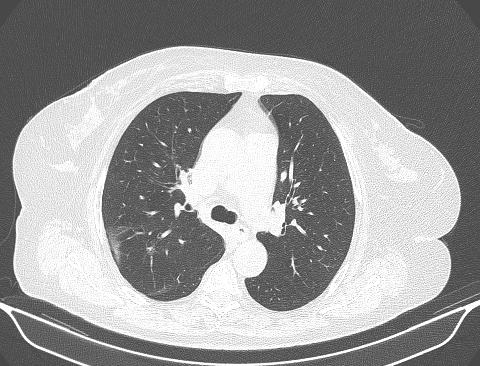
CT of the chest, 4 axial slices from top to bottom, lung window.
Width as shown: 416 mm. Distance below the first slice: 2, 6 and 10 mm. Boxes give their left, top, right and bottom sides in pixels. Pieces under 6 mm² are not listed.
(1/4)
A nodule is seen in the right lung, surrounded by aerated lung, toward the back; it measures about 19 x 13 mm here. It lies within left=146, top=239, right=162, bottom=256.
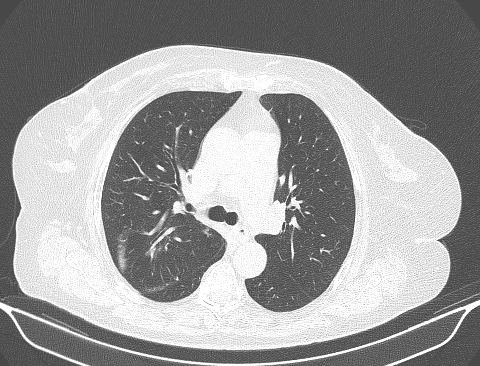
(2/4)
The nodule measures about 22 by 15 mm here. Position: left=145, top=237, right=164, bottom=257.
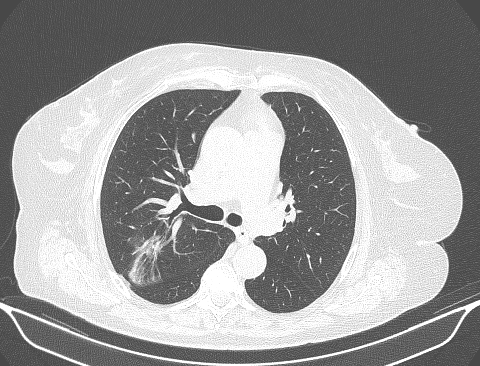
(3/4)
The nodule measures about 2.6 x 2.0 cm here. Its bounding box is left=142, top=234, right=167, bottom=259.
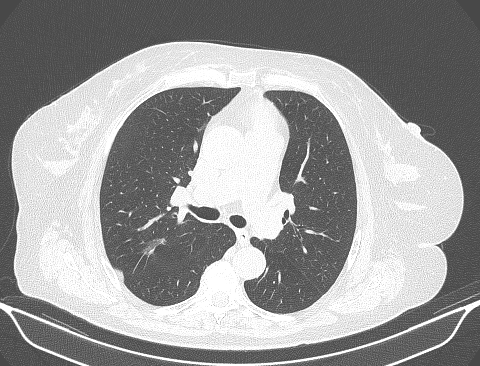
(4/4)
It measures about 25 x 15 mm on this slice. Location on the image: left=142, top=237, right=167, bottom=256.
IMPRESSION: The nodule measures 26 x 20 mm at its widest and spans 16 mm craniocaudally. Concerning for primary lung cancer.